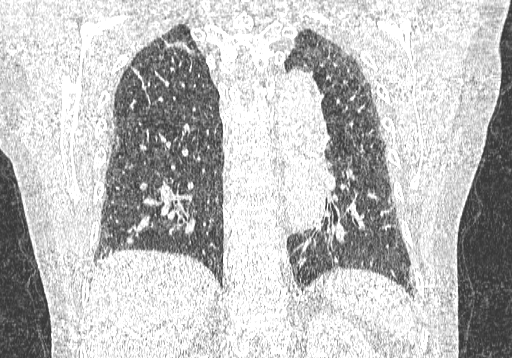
Thoracic CT, coronal reformatted image, lung window (level -600, width 1500 HU).
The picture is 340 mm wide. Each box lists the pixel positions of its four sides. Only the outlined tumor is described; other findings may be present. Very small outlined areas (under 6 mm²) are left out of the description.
{"findings": "A lesion is seen in the upper right lung, surrounded by aerated lung; it measures about 14 x 7 mm here. This plane passes near the tumor's edge.", "position": "left=165, top=41, right=185, bottom=49."}